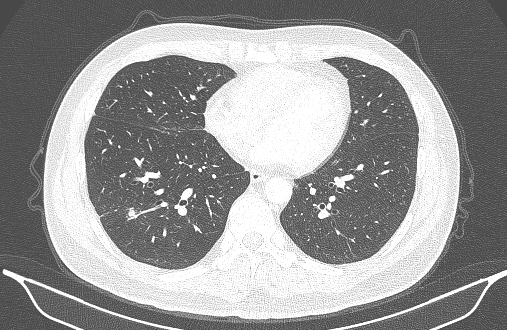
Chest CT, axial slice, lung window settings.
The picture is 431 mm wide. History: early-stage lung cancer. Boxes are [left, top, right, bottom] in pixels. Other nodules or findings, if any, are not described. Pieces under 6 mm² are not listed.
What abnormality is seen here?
A nodule is seen within the lower right lung, with aerated lung around it, posteriorly; it measures about 1.0 x 1.0 cm here. This slice lies near the lower end of the tumor.
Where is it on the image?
Its bounding box is [126, 207, 137, 218].